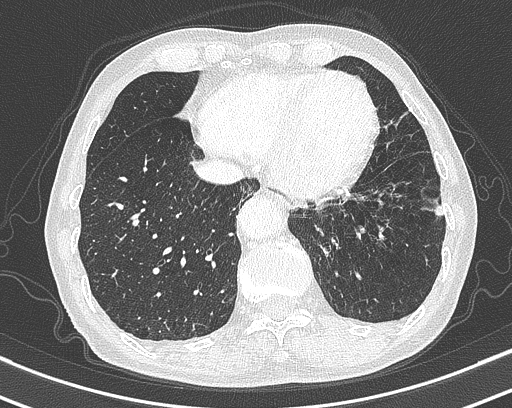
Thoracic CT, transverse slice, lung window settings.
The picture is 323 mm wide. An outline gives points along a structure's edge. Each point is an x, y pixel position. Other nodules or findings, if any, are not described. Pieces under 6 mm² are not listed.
Nodule within the lower left lung, about 12 x 9 mm in this plane. Its outline runs through (435, 202) (438, 202) (442, 207) (442, 214) (440, 217) (428, 209) (429, 204) (434, 204). Primary lung cancer should be considered.